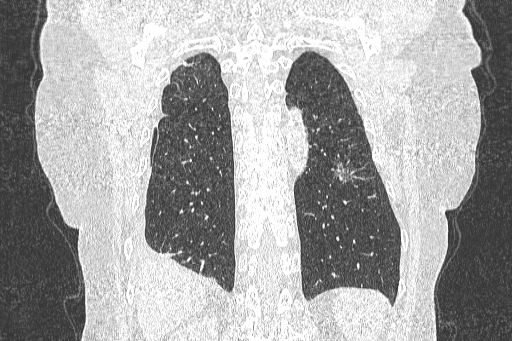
Thoracic CT, coronal reformat, lung window.
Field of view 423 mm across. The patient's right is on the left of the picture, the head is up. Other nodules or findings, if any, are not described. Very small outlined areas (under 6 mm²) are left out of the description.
Findings: There is a nodule within the left lung, with aerated lung around it, measuring about 2.2 x 2.1 cm on this plane.
Summary: Suspicious for primary lung cancer.